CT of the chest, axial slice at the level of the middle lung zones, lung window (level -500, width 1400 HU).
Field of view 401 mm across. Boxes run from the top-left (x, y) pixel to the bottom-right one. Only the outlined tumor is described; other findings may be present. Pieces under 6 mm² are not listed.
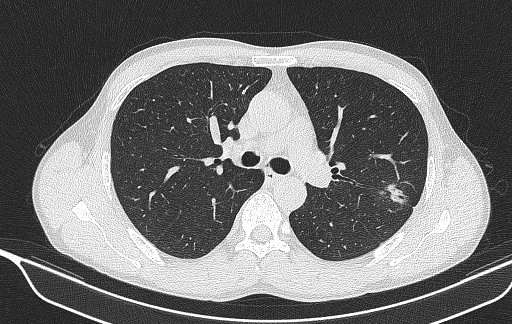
On this image: The outlined tumor is cut in two separate parts on this slice. The tumor lies within the mid left lung, with aerated lung around it. Part 1 measures about 18 by 12 mm. Part 2 measures about 4 x 4 mm. Part 1. Position: (386, 185) to (404, 202). Part 2. Location on the image: (399, 182) to (403, 184).
Impression: Concerning for primary lung cancer.